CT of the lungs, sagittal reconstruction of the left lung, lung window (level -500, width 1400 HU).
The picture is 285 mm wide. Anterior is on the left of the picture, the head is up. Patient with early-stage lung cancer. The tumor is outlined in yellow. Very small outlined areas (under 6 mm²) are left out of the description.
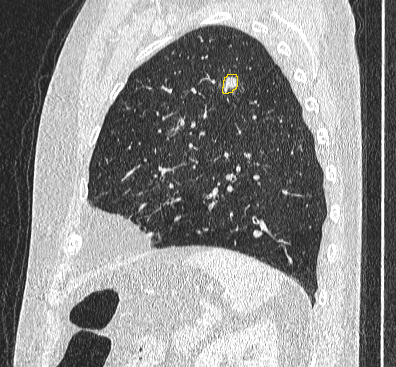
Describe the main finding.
There is a nodule within the upper left lung, with aerated lung around it, measuring about 1.5 x 1.0 cm on this plane. This is the known early-stage lung cancer.